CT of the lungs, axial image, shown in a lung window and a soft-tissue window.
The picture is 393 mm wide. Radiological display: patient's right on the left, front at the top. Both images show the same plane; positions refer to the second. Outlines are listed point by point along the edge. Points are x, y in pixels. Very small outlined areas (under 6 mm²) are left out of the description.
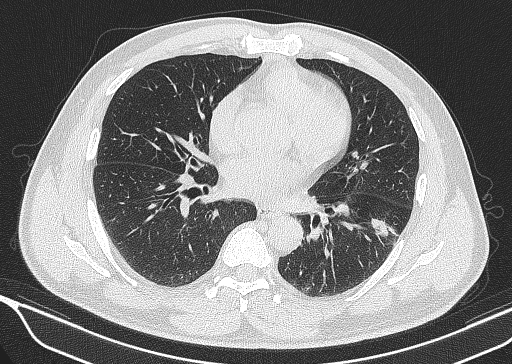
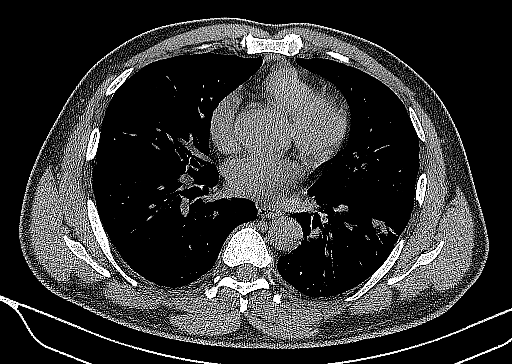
There is a solid nodule within the lower left lung, with aerated lung around it, toward the back, measuring about 1.7 x 1.2 cm on this slice. Outline: 372,219 383,220 388,229 387,234 381,236 375,232 374,227 371,223. Suspicious for primary lung cancer.